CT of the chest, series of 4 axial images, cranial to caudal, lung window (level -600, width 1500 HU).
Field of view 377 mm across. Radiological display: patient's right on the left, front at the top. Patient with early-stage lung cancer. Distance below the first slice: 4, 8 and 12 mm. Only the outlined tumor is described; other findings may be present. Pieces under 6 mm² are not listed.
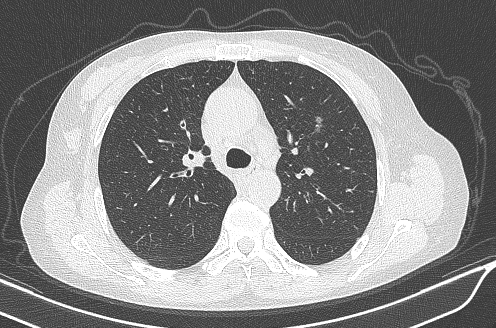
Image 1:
This slice shows a nodule within the left lung, with aerated lung around it, toward the front, about 16 x 10 mm. This slice lies near the upper end of the tumor.
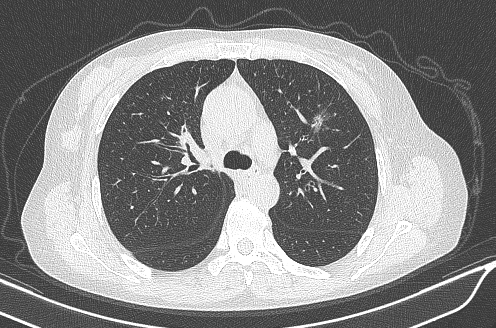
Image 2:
At this level it is about 22 x 15 mm.
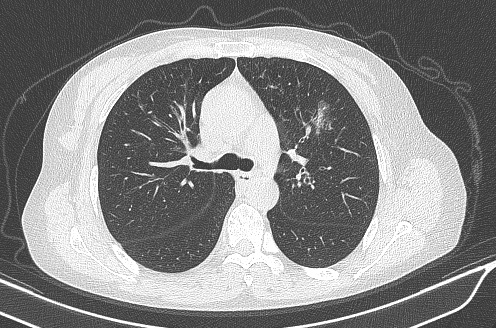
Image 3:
It measures about 2.5 x 1.8 cm on this slice.
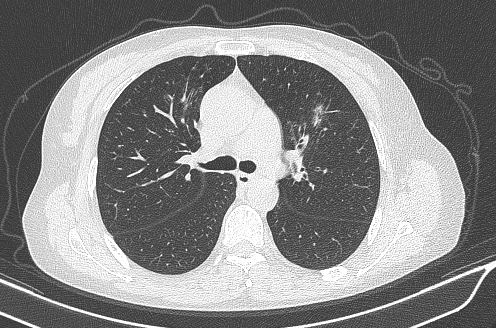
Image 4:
It measures about 25 x 16 mm on this slice.
Summary: Nodule measuring 25 x 18 mm on its widest slice and 22 mm from top to bottom, volume about 4.1 mL. This is the known early-stage lung cancer.